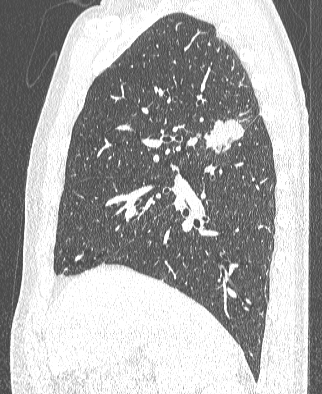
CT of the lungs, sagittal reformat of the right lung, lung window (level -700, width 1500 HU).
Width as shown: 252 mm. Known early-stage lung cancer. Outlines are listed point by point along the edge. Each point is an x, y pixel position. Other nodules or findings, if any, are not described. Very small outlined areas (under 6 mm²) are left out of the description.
Description: Solid mass in the right lung, surrounded by aerated lung, posteriorly, about 35 by 26 mm in this plane. Its edge follows 224,118 238,118 238,123 240,125 244,125 244,131 242,139 232,142 229,151 223,151 222,154 217,154 216,151 207,149 207,146 205,145 206,133 210,133 212,131 212,128 217,120.
IMPRESSION: In keeping with the known early-stage lung cancer.